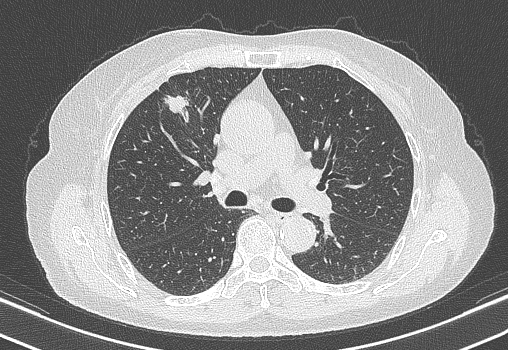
Thoracic CT, axial image through the mid lungs, lung window.
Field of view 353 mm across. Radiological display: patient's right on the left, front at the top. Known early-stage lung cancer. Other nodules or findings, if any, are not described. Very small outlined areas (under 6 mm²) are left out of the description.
This slice shows a lesion within the mid right lung, with aerated lung around it, anteriorly, about 20 x 17 mm. This is the known early-stage lung cancer.